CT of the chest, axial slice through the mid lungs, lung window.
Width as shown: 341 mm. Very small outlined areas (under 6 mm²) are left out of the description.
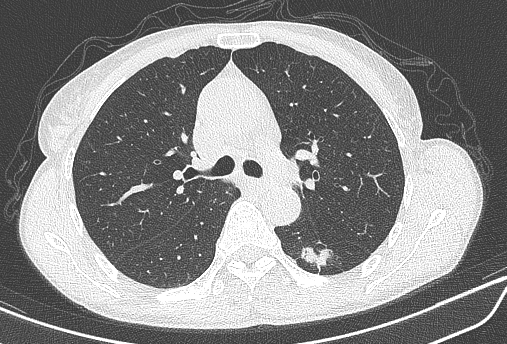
Description: There is a solid nodule within the mid left lung, with aerated lung around it, posteriorly, measuring about 22 x 20 mm on this slice.
IMPRESSION: Concerning for primary lung cancer.